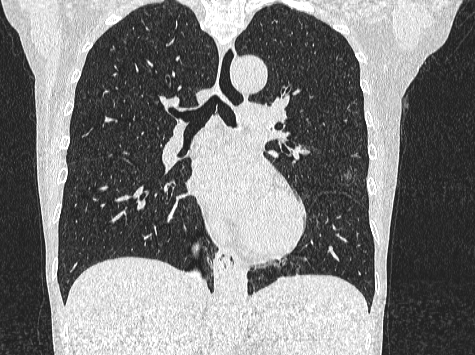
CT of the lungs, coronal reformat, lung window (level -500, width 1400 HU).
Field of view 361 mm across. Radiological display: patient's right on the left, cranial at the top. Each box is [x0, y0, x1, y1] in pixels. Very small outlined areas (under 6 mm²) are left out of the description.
Findings: Nodule within the mid left lung, with aerated lung around it, about 15 x 11 mm in this plane. Position: [340, 168, 358, 179].
Summary: Primary lung cancer should be considered.